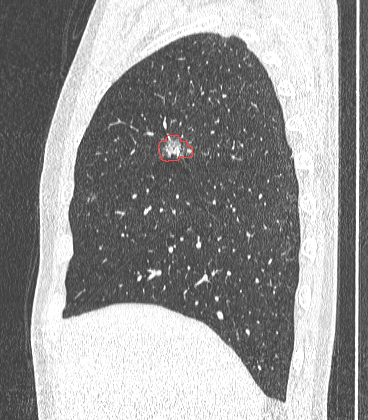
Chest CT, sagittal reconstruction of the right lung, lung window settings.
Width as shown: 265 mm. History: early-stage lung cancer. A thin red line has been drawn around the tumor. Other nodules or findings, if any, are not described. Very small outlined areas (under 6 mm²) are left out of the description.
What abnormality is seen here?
There is a nodule in the mid right lung, surrounded by aerated lung, measuring about 25 by 20 mm on this plane. This is the known early-stage lung cancer.